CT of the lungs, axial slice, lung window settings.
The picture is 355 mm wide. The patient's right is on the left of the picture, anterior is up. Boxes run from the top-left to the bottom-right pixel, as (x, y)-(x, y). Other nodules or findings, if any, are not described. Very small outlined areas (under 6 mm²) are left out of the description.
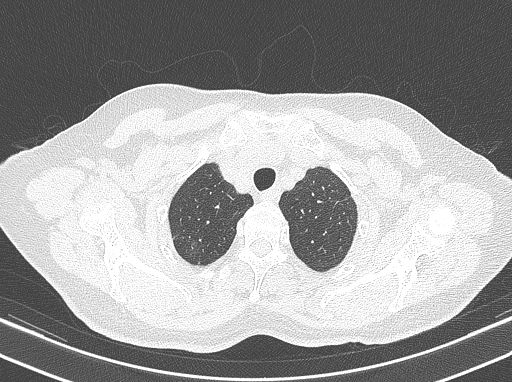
On this image: This slice shows a lesion in the upper right lung, surrounded by aerated lung, about 6 x 6 mm. This slice lies near the upper end of the tumor. Its bounding box is (190, 242)-(197, 249).